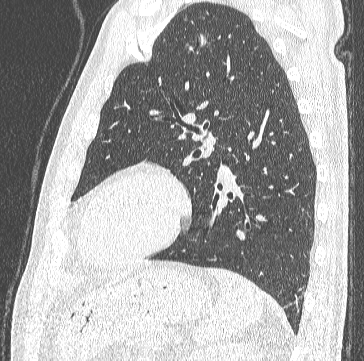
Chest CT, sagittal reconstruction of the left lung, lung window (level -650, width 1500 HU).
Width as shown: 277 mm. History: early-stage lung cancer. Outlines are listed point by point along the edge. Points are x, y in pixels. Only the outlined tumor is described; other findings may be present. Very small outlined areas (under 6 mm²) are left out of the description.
Nodule in the upper left lung, surrounded by aerated lung, about 18 by 14 mm in this plane. Outline: 201,32 207,33 207,42 210,48 197,53 194,50 196,45 196,37. This is the known early-stage lung cancer.